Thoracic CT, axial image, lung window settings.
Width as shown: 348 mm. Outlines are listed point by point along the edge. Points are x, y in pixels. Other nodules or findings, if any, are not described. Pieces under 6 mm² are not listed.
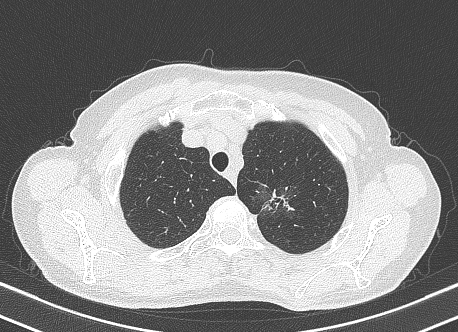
A mass is seen within the upper left lung; it measures about 38 by 30 mm here. Its edge follows 262,185 273,187 279,190 280,187 284,185 296,186 299,192 298,197 295,199 295,202 297,205 296,213 288,218 274,219 273,214 270,216 267,216 259,212 257,207 253,205 251,202 251,195. Concerning for primary lung cancer.